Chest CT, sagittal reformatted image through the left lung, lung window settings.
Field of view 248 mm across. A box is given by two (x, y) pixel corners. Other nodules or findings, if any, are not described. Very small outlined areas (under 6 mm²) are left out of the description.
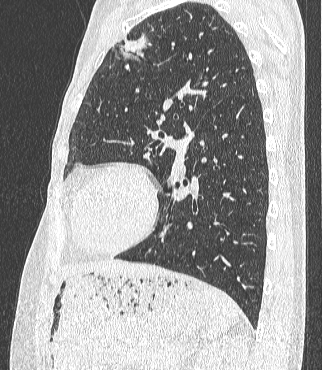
There is a nodule in the upper left lung, surrounded by aerated lung, anteriorly, measuring about 30 x 22 mm on this plane. Its bounding box is (119, 30)-(151, 61). Concerning for primary lung cancer.